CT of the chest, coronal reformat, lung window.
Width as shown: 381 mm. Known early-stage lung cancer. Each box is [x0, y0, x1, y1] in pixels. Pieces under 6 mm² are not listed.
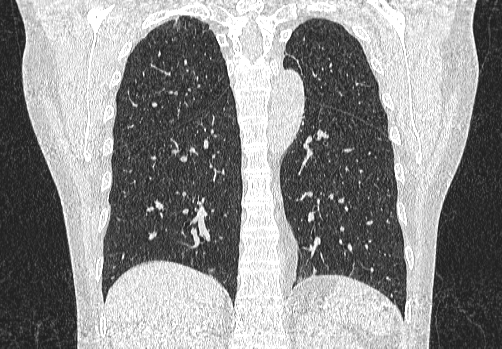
FINDINGS: There is a nodule in the upper right lung, measuring about 13 x 10 mm on this plane. Only the margin of the tumor lies in this plane. It lies within [171, 20, 186, 32].